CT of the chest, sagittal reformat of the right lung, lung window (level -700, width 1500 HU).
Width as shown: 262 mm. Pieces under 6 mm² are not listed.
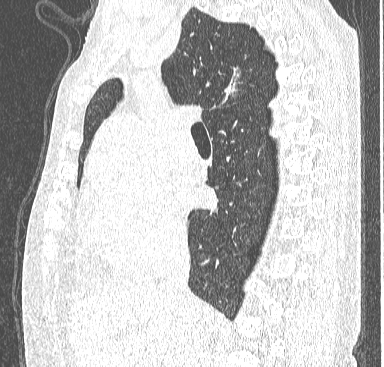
Nodule in the upper right lung, about 28 x 13 mm in this plane. Suspicious for primary lung cancer.